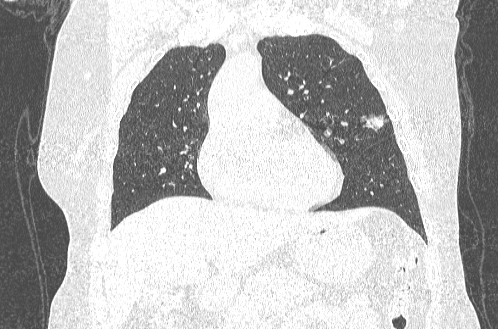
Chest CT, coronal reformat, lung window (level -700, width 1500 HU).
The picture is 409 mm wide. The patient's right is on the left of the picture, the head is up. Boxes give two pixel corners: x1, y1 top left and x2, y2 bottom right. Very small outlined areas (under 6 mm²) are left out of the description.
Description: A solid nodule is seen in the mid left lung, surrounded by aerated lung; it measures about 2.1 x 1.7 cm here. Location on the image: x1=360 y1=111 x2=383 y2=131.
IMPRESSION: Suspicious for primary lung cancer.